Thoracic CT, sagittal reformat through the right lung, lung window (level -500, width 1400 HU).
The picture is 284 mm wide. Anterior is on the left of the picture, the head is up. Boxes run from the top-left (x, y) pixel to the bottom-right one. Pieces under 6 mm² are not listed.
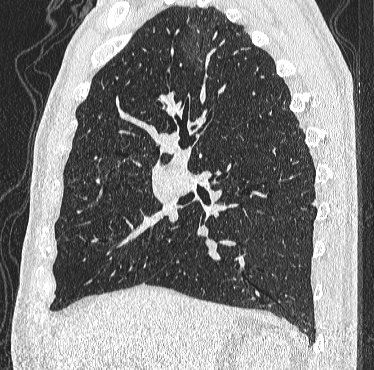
- Findings: There is a mass in the upper right lung, surrounded by aerated lung, measuring about 42 by 28 mm on this plane.
- Position: (179, 17) to (216, 70).
- Impression: Concerning for primary lung cancer.